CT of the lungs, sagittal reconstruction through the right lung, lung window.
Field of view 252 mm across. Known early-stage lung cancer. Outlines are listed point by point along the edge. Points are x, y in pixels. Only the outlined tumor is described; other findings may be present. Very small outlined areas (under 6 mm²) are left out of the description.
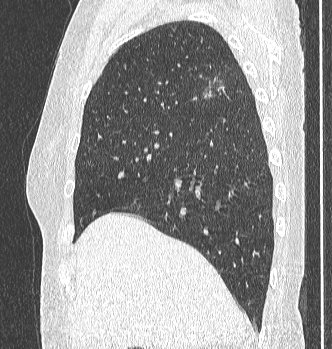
Findings: There is a nodule within the upper right lung, with aerated lung around it, toward the back, measuring about 2.2 x 1.6 cm on this plane. Outline: 214,76 219,76 220,82 224,86 223,90 221,91 222,95 218,96 217,93 214,91 212,99 206,98 204,100 202,98 202,95 205,90 208,80 213,79.
IMPRESSION: In keeping with the known early-stage lung cancer.